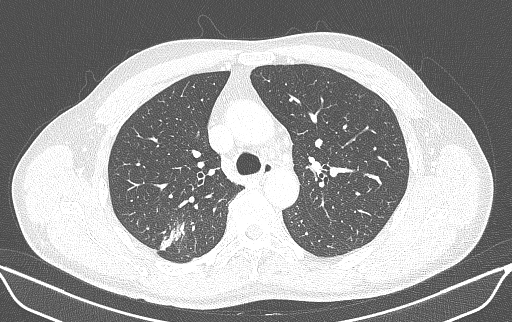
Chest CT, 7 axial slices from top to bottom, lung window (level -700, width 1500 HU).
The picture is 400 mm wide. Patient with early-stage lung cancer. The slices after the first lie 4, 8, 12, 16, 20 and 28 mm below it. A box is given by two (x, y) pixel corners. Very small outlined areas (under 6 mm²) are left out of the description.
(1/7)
Mass within the right lung, with aerated lung around it, toward the back, about 32 x 15 mm in this plane.
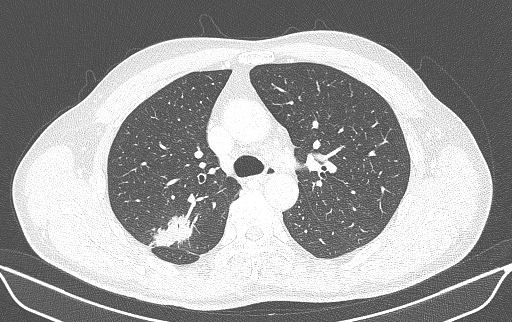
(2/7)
The solid mass measures about 37 by 21 mm here.
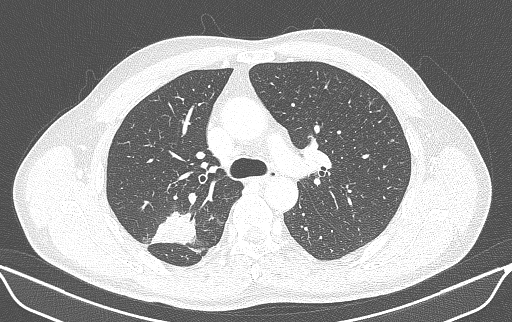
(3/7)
The solid mass measures about 39 x 31 mm here.
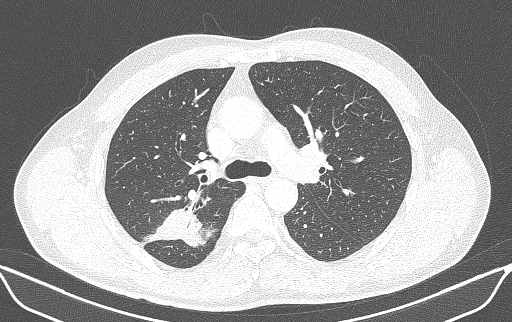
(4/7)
It measures about 46 by 33 mm on this slice.
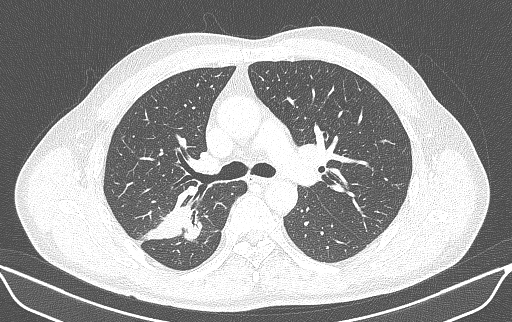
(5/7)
A solid mass is seen within the mid right lung, with aerated lung around it, posteriorly; it measures about 45 x 29 mm here.
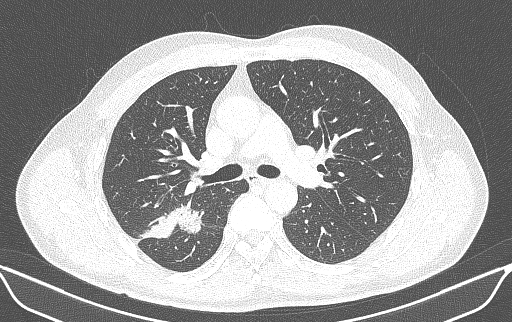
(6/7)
At this level it is about 46 x 25 mm.
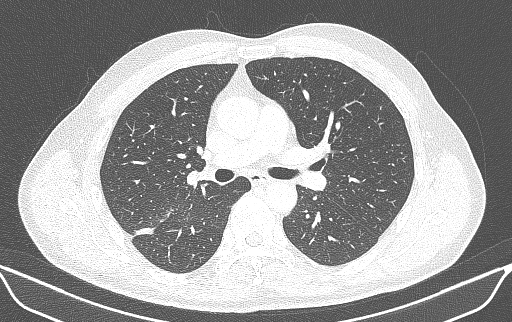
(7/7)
Three separate areas of tumor are outlined on this slice. The tumor lies in the mid right lung, surrounded by aerated lung, posteriorly. Part 1 measures about 17 by 6 mm. Part 2 measures about 10 x 6 mm. Part 3 measures about 6 x 5 mm. This slice lies near the lower end of the tumor. Part 1. Its bounding box is (139, 226)-(159, 235). Part 2. Position: (162, 217)-(173, 225). Part 3. Location on the image: (184, 217)-(190, 222).
Impression: Solid mass measuring 4.6 x 3.3 cm on its widest slice and 32 mm from top to bottom, volume about 18 mL. This is the known early-stage lung cancer.